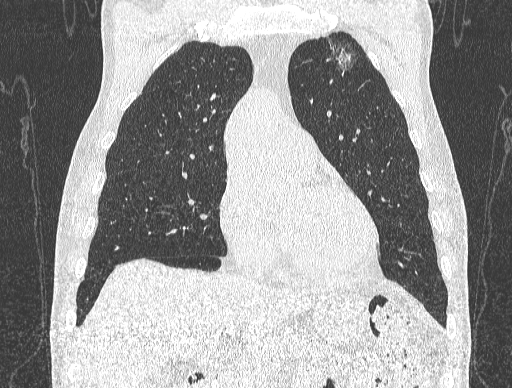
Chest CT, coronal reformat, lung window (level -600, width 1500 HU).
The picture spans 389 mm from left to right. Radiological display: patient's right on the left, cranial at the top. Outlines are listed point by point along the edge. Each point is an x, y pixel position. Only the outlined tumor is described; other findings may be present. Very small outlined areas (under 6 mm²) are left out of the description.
Findings: Lesion in the upper left lung, surrounded by aerated lung, about 27 by 23 mm in this plane. Outline: 337,39 339,39 342,42 350,42 350,45 352,47 355,47 356,49 354,63 351,64 350,69 347,69 345,73 340,73 339,70 336,69 335,61 328,60 329,55 332,54 331,43 336,41.
Conclusion: Suspicious for primary lung cancer.